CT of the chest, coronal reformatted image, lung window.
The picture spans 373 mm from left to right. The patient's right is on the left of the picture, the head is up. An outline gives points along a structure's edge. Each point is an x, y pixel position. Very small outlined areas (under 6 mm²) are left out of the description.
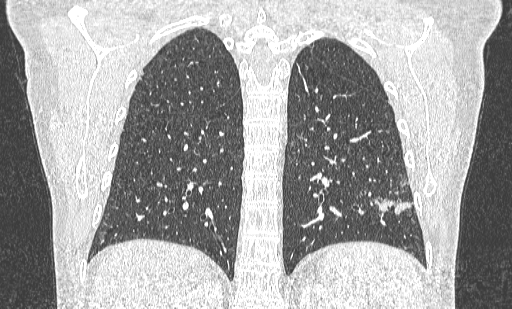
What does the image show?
A mass is seen in the lower left lung, surrounded by aerated lung; it measures about 3.8 x 2.7 cm here. Primary lung cancer should be considered.
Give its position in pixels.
Outline: 388,178 399,181 404,187 397,199 400,203 409,202 407,208 398,213 386,212 380,215 375,215 374,208 361,212 359,207 365,200 370,199 372,202 376,196 394,194 394,189 386,184.